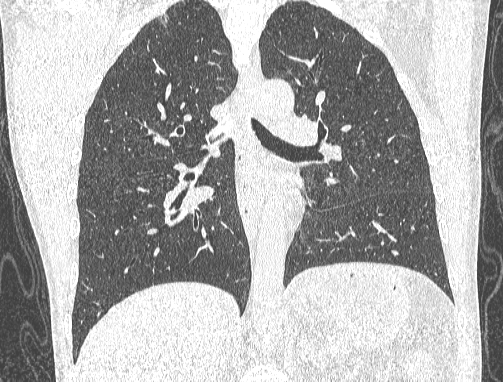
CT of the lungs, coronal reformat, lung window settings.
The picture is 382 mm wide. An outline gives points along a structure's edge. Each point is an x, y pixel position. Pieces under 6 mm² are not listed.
Nodule in the upper right lung, about 12 x 10 mm in this plane. Outline: (164, 12) (169, 13) (169, 21) (166, 27) (162, 23) (158, 23) (158, 17) (161, 16). Concerning for primary lung cancer.